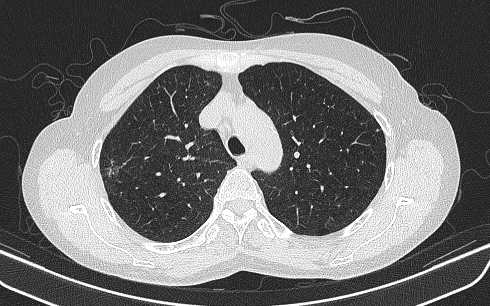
CT of the lungs, axial image at the level of the upper lung zones, lung window settings.
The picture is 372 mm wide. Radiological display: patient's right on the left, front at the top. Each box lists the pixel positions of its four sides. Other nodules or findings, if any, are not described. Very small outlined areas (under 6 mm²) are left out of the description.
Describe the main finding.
Nodule within the upper right lung, with aerated lung around it, about 10 x 8 mm in this plane. Suspicious for primary lung cancer.
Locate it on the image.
Its bounding box is left=106, top=167, right=118, bottom=176.